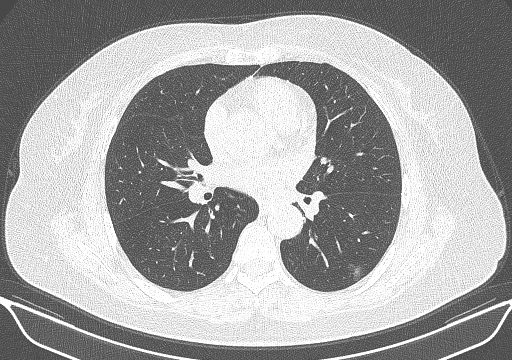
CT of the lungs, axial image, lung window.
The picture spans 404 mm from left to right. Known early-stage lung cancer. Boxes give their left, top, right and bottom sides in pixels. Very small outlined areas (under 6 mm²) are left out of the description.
- Findings: This slice shows a pure ground-glass nodule in the mid left lung, posteriorly, about 18 x 13 mm.
- Position: left=346, top=261, right=364, bottom=280.
- Impression: This is the known early-stage lung cancer.